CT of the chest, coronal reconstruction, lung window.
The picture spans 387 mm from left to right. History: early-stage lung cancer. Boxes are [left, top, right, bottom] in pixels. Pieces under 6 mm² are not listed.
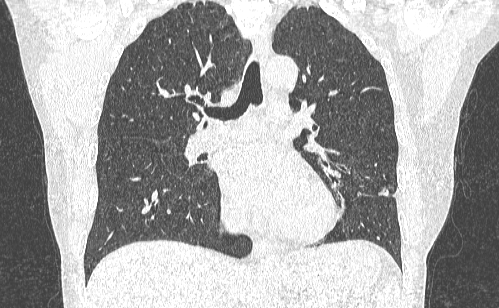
Nodule in the lower left lung, surrounded by aerated lung, about 9 by 6 mm in this plane. This plane passes near the tumor's edge. Position: [378, 191, 388, 195].